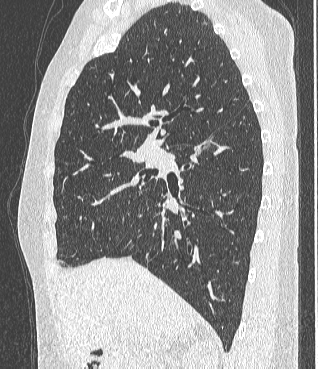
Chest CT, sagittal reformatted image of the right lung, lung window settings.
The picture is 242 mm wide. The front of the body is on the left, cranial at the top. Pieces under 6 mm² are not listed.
Description: There is a nodule in the mid right lung, surrounded by aerated lung, measuring about 16 by 10 mm on this plane.
IMPRESSION: Concerning for primary lung cancer.